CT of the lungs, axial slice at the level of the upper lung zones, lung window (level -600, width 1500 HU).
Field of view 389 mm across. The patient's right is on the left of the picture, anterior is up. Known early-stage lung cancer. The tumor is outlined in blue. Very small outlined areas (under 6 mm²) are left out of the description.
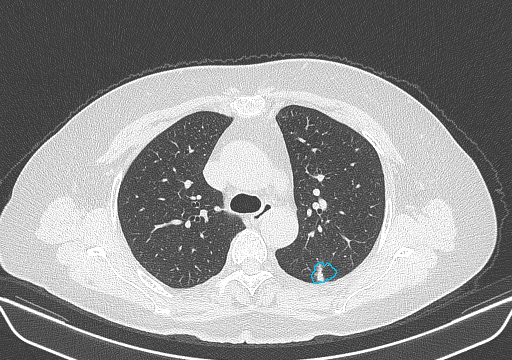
- Findings: There is a nodule in the upper left lung, posteriorly, measuring about 19 by 15 mm on this slice.
- Impression: In keeping with the known early-stage lung cancer.